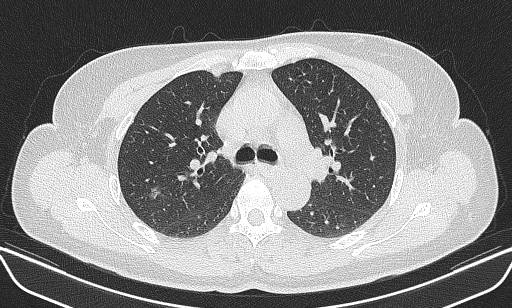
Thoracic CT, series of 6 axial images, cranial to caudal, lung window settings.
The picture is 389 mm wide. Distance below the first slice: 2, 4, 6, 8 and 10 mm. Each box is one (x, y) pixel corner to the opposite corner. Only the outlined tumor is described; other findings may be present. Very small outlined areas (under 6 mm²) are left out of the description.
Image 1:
A nodule is seen within the right lung, with aerated lung around it, posteriorly; it measures about 12 x 10 mm here. Position: (148, 186) to (161, 200).
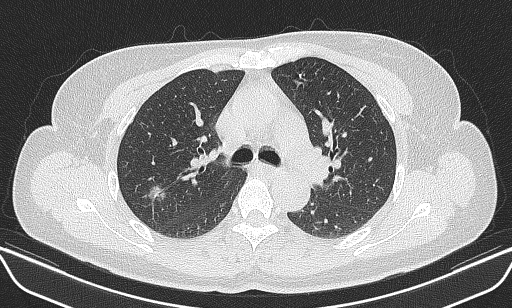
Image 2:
The nodule measures about 1.7 x 1.3 cm here.
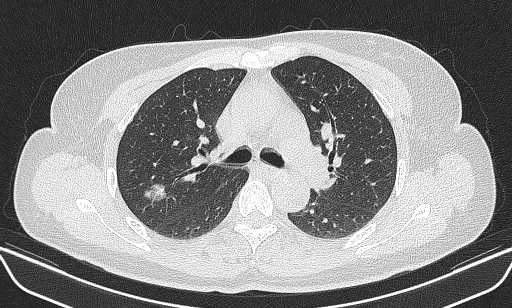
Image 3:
Nodule within the mid right lung, with aerated lung around it, toward the back, about 18 x 14 mm in this plane.
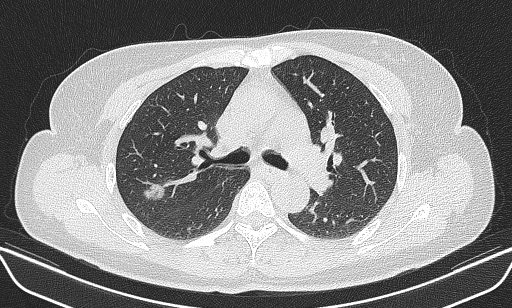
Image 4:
It measures about 17 by 14 mm on this slice.
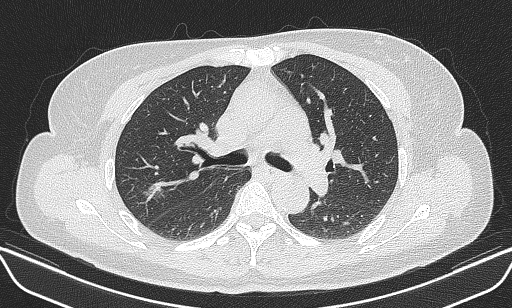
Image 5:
The nodule measures about 1.7 x 1.3 cm here.
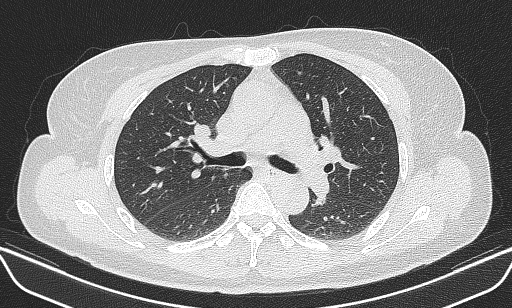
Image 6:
At this level it is about 1.5 x 1.1 cm.
Summary: The nodule measures 18 by 14 mm at its widest and spans 15 mm craniocaudally. Suspicious for primary lung cancer.